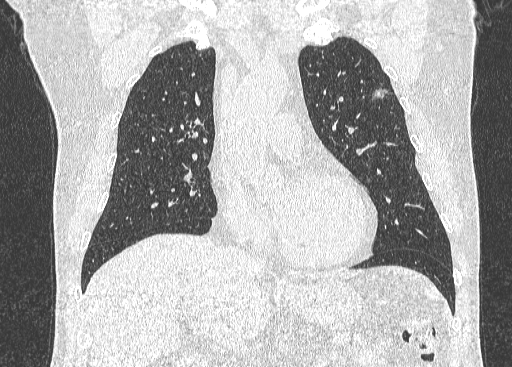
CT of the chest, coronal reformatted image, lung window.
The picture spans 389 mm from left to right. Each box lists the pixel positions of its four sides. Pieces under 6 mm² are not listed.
Nodule in the upper left lung, surrounded by aerated lung, about 14 x 12 mm in this plane. Its bounding box is left=373, top=87, right=389, bottom=102. Concerning for primary lung cancer.